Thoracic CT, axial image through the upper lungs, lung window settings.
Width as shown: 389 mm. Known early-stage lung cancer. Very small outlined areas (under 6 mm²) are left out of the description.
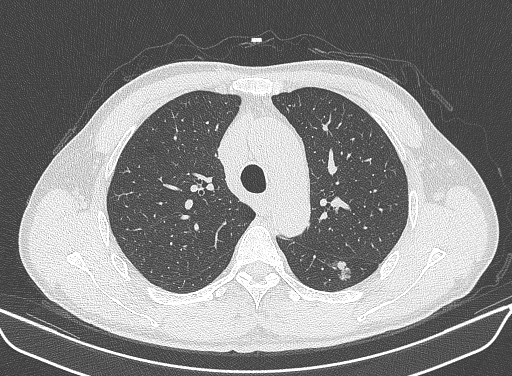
- Findings: This slice shows a nodule within the upper left lung, with aerated lung around it, posteriorly, about 1.9 x 1.4 cm.
- Impression: This is the known early-stage lung cancer.